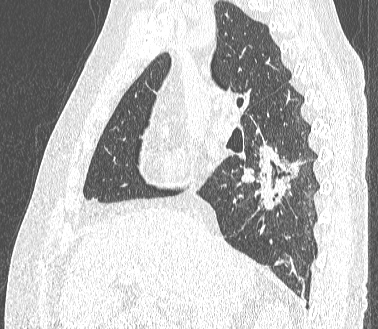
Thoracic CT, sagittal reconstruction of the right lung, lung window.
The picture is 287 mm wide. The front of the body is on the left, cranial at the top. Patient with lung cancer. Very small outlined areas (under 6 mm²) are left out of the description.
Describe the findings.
A solid mass is seen in the right lung, toward the back; it measures about 5.4 x 3.6 cm here. In keeping with the known lung cancer.